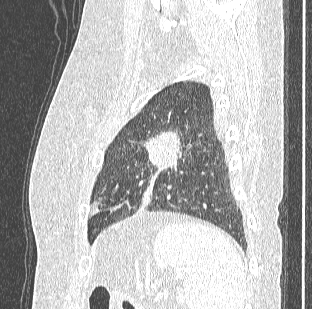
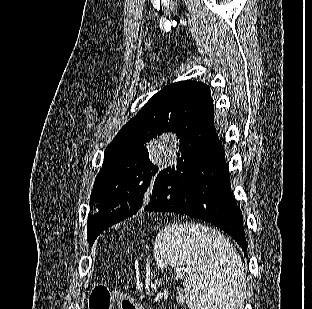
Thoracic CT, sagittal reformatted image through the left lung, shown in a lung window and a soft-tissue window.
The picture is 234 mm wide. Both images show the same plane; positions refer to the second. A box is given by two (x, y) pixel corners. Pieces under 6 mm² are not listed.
There is a solid mass within the left lung, with aerated lung around it, measuring about 3.5 x 2.8 cm on this plane. It has a median CT number of about 30 HU. Position: (145, 129)-(181, 171). Suspicious for primary lung cancer.